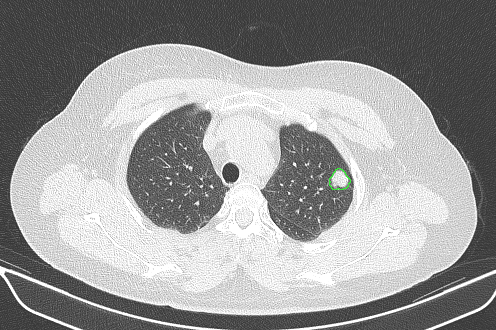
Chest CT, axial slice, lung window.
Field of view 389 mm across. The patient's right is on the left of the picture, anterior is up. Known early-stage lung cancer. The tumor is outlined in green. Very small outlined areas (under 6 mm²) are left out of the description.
FINDINGS: This slice shows a solid nodule within the upper left lung, with aerated lung around it, about 16 by 16 mm.
IMPRESSION: This is the known early-stage lung cancer.